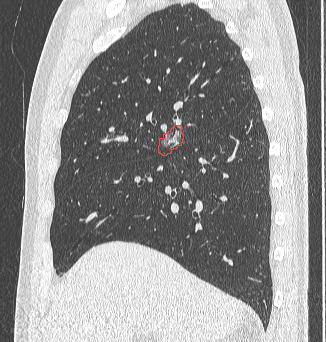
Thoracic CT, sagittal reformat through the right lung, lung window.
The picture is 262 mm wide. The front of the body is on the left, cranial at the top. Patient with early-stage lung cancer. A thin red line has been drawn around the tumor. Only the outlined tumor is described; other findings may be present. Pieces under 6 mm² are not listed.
There is a nodule within the mid right lung, with aerated lung around it, measuring about 2.7 x 1.7 cm on this plane. This is the known early-stage lung cancer.